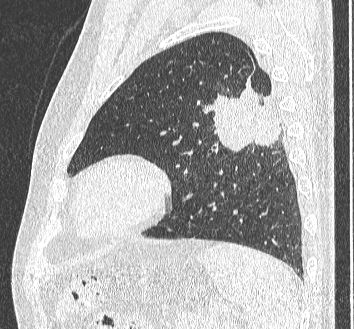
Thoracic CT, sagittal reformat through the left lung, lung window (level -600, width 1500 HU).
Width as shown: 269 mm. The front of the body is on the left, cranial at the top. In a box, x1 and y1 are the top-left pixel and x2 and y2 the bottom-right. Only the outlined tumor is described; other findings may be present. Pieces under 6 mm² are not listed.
A solid mass is seen in the mid left lung, toward the back; it measures about 60 x 53 mm here. It lies within x1=207 y1=87 x2=281 y2=152. Concerning for primary lung cancer.